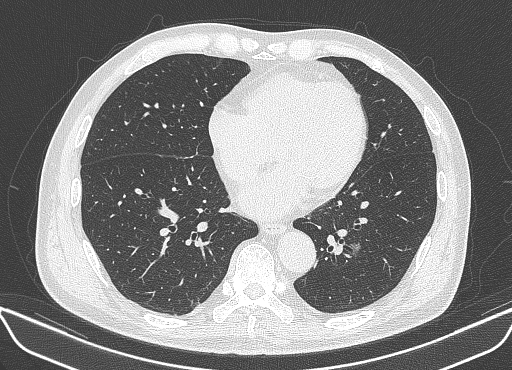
Thoracic CT, axial slice, lung window.
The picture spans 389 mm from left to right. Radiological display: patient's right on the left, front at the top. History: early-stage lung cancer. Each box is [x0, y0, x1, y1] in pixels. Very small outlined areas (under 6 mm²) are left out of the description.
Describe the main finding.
There is a nodule within the lower left lung, with aerated lung around it, posteriorly, measuring about 14 x 13 mm on this slice. In keeping with the known early-stage lung cancer.
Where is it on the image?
Location on the image: [346, 240, 361, 257].